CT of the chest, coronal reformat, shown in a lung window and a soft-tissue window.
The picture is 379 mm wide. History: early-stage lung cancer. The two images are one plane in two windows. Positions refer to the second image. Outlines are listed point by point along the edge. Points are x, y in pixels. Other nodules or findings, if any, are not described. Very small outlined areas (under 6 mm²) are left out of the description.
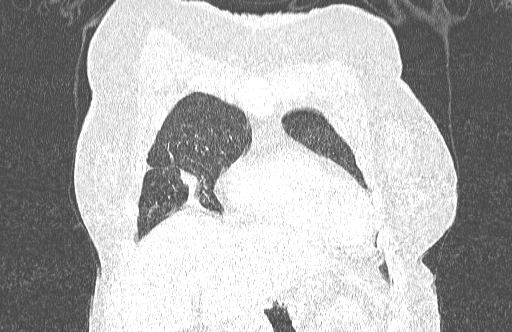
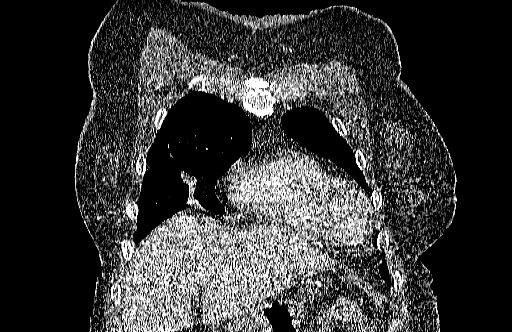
Description: Lesion in the right lung, surrounded by aerated lung, about 20 by 10 mm in this plane. This plane passes near the tumor's edge. It has a median density of about 25 HU. Its edge follows 186,170 190,172 195,178 194,184 198,188 198,191 196,194 191,194 189,191 190,185 183,183 180,177 180,174 182,172 185,172.